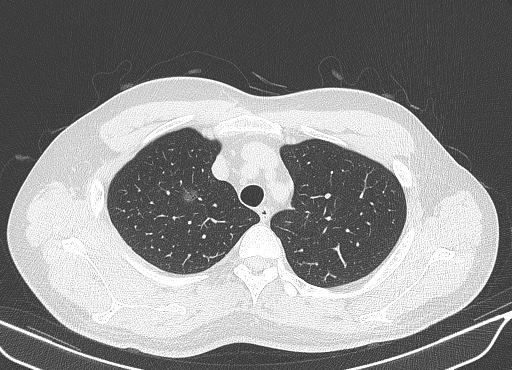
CT of the lungs, series of 5 axial images, cranial to caudal, lung window settings.
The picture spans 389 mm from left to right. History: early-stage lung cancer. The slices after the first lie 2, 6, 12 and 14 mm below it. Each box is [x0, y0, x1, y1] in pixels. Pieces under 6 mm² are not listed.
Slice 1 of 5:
There is a ground-glass nodule in the upper right lung, surrounded by aerated lung, measuring about 15 x 12 mm on this slice. Location on the image: [183, 187, 197, 204].
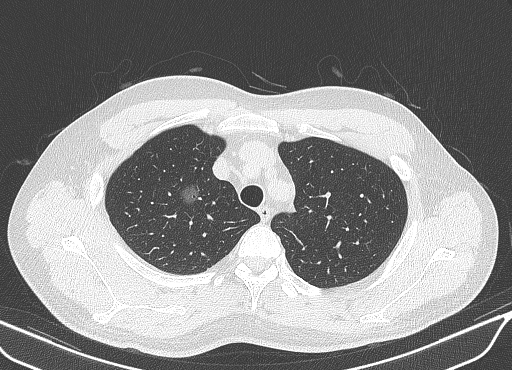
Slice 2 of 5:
The ground-glass nodule measures about 17 x 13 mm here.
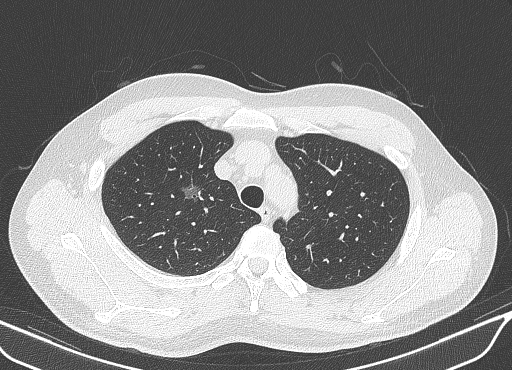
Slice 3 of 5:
The pure ground-glass nodule measures about 16 x 14 mm here.
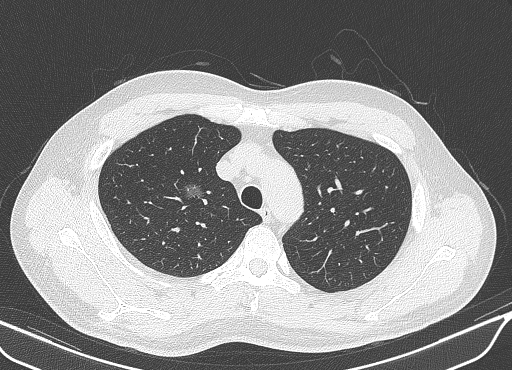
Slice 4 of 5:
It measures about 1.4 x 1.2 cm on this slice. Location on the image: [185, 185, 201, 197].
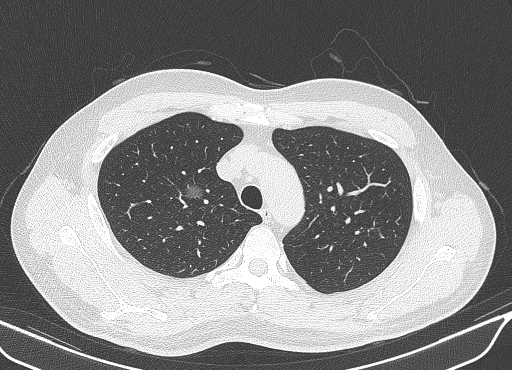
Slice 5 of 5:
The pure ground-glass nodule measures about 1.3 x 1.2 cm here. It lies within [186, 186, 201, 197].
Impression: Pure ground-glass nodule measuring 17 by 13 mm on its widest slice and 19 mm from top to bottom, volume about 2 mL. This is the known early-stage lung cancer.